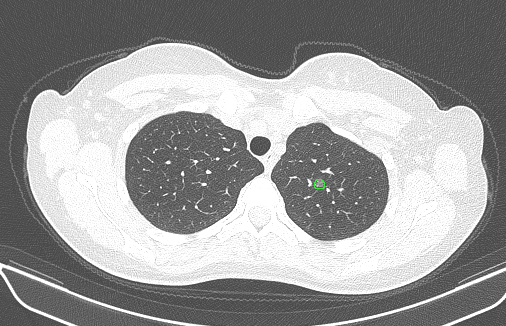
Thoracic CT, axial slice, lung window settings.
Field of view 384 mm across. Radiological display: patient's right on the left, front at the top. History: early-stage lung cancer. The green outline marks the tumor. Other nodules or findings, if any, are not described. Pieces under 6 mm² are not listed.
Findings: There is a nodule in the upper left lung, surrounded by aerated lung, measuring about 7 by 7 mm on this slice.
IMPRESSION: This is the known early-stage lung cancer.